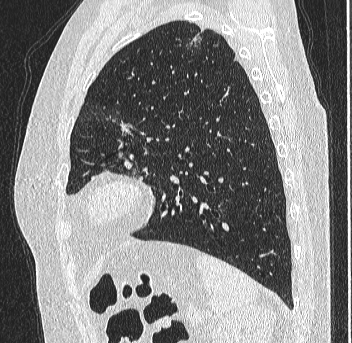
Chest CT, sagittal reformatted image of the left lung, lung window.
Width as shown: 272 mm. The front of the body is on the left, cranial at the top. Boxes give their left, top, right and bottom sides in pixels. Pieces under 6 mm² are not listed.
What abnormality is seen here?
Two separate areas of tumor are outlined on this plane. The tumor lies within the mid left lung, with aerated lung around it, toward the front. Part 1 measures about 9 x 7 mm. Part 2 measures about 6 x 4 mm. This plane passes near the tumor's edge.
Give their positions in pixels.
Part 1. It lies within left=120, top=121, right=127, bottom=131. Part 2. It lies within left=129, top=124, right=133, bottom=130.